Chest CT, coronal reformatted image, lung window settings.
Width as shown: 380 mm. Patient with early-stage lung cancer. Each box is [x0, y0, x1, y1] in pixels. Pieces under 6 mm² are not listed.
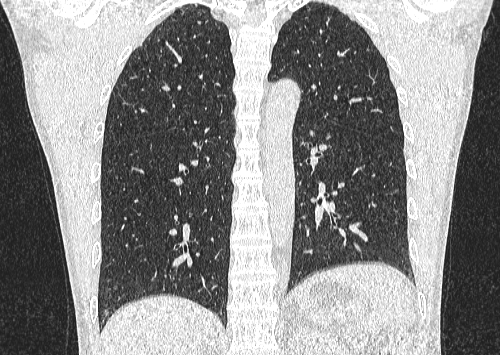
A nodule is seen within the upper right lung, with aerated lung around it; it measures about 10 x 8 mm here. Location on the image: [158, 80, 168, 90]. In keeping with the known early-stage lung cancer.